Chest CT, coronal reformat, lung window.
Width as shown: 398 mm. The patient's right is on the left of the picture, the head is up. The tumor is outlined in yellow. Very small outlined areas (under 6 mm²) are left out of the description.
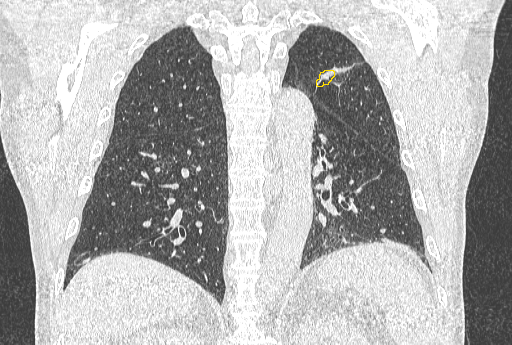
{"findings": "A lesion is seen within the upper left lung, with aerated lung around it; it measures about 1.6 x 1.0 cm here. Only the margin of the tumor lies in this plane."}